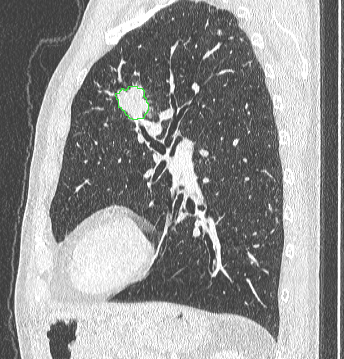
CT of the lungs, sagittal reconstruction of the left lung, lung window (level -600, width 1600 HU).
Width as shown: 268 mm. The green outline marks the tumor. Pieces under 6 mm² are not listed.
{"findings": "Solid nodule within the left lung, with aerated lung around it, anteriorly, about 28 by 23 mm in this plane.", "impression": "Suspicious for primary lung cancer."}